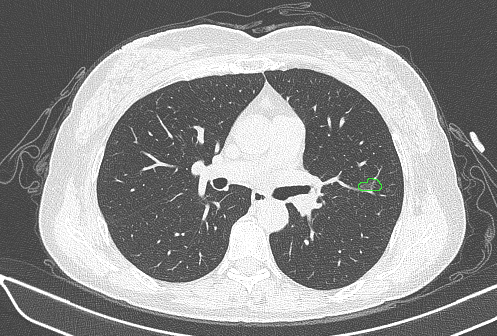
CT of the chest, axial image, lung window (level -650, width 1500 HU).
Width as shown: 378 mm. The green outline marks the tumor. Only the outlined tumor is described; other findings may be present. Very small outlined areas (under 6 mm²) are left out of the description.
A pure ground-glass nodule is seen within the mid left lung, with aerated lung around it; it measures about 17 x 9 mm here. Primary lung cancer should be considered.